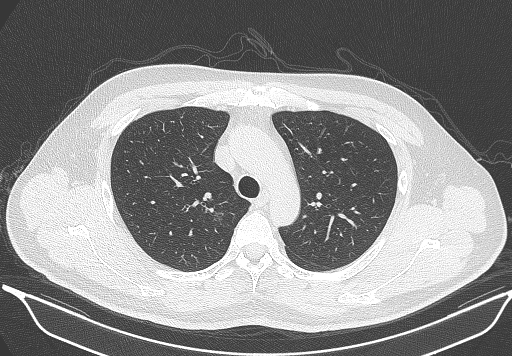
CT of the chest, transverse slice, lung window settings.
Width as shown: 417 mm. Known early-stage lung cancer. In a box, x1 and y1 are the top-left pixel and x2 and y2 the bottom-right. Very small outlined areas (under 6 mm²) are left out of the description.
On this image: Nodule within the upper right lung, about 10 by 8 mm in this plane. Its bounding box is x1=211 y1=215 x2=222 y2=224.
Impression: This is the known early-stage lung cancer.